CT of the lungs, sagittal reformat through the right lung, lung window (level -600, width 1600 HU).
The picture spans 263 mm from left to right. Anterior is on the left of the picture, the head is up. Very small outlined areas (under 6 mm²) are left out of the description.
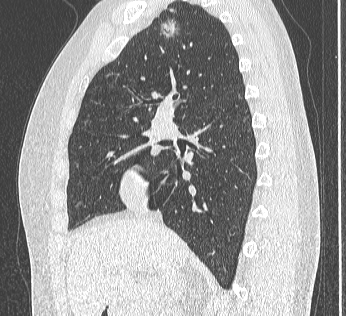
- Findings: Nodule within the upper right lung, with aerated lung around it, about 20 x 13 mm in this plane.
- Impression: Primary lung cancer should be considered.